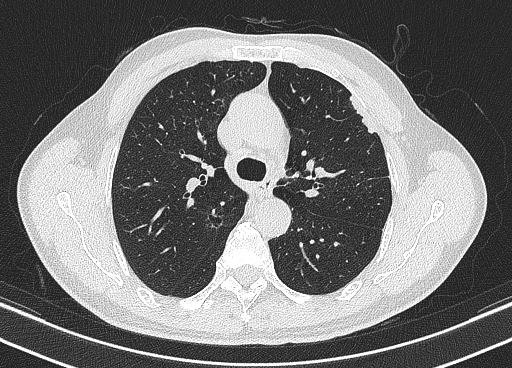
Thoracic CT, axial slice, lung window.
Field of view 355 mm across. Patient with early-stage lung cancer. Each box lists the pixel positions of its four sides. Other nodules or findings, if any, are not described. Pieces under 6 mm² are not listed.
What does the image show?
A nodule is seen in the right lung; it measures about 1.5 x 1.4 cm here. This is the known early-stage lung cancer.
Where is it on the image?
It lies within left=206, top=211, right=224, bottom=229.